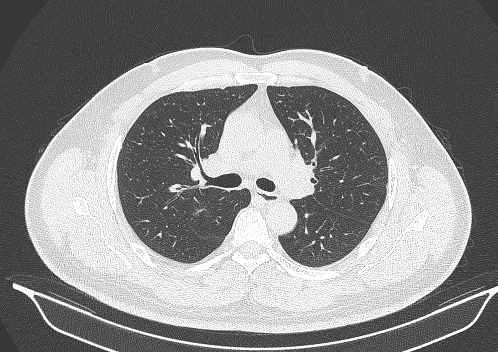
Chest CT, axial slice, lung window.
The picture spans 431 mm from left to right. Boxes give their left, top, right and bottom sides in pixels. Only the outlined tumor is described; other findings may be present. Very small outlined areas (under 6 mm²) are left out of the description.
Nodule within the right lung, with aerated lung around it, toward the back, about 10 by 8 mm in this plane. The tumor is larger on the slices above. Position: left=184, top=219, right=194, bottom=226.